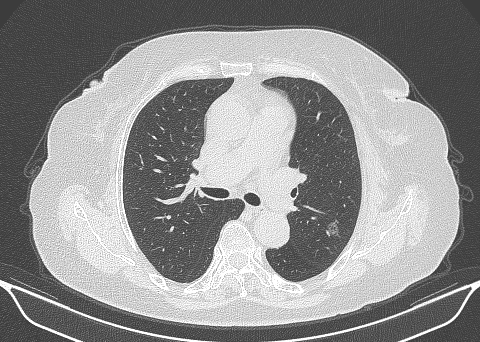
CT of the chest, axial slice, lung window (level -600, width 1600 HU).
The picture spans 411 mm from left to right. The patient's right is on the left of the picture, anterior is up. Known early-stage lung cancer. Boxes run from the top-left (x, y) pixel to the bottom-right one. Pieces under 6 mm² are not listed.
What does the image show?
There is a nodule within the left lung, with aerated lung around it, toward the back, measuring about 13 by 11 mm on this slice. This is the known early-stage lung cancer.
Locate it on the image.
Position: (329, 222) to (339, 235).